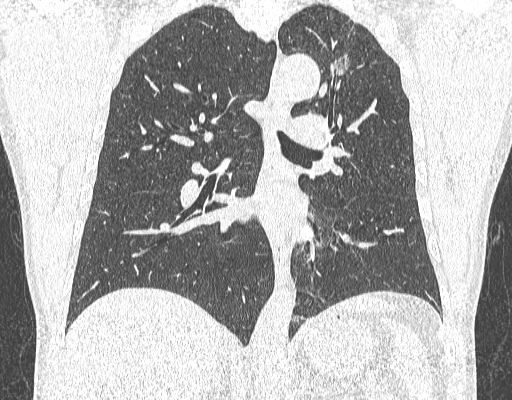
Chest CT, coronal reformatted image, lung window.
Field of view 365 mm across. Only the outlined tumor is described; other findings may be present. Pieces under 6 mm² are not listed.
- Findings: There is a nodule in the upper left lung, surrounded by aerated lung, measuring about 1.7 x 1.6 cm on this plane. This plane passes near the tumor's edge.